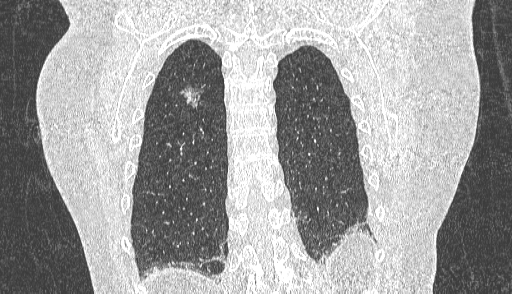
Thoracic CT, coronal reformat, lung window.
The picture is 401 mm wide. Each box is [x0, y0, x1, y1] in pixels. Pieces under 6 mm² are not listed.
- Findings: This plane shows a nodule within the right lung, with aerated lung around it, about 2.0 x 1.8 cm.
- Position: It lies within [180, 86, 201, 108].
- Impression: Suspicious for primary lung cancer.